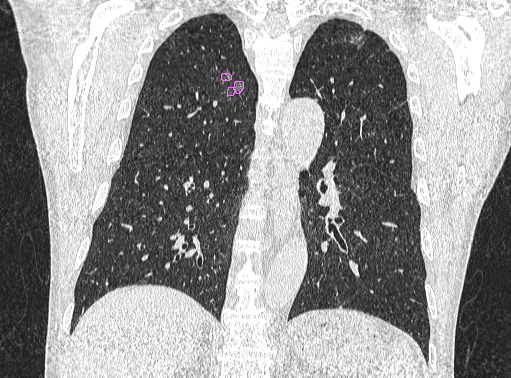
Thoracic CT, coronal reformat, lung window.
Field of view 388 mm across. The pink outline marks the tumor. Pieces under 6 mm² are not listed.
On this image: Three separate areas of tumor are outlined on this plane. The tumor lies in the upper right lung. Part 1 measures about 9 x 7 mm. Part 2 measures about 7 by 6 mm. Part 3 measures about 6 by 5 mm. Only the margin of the tumor lies in this plane.